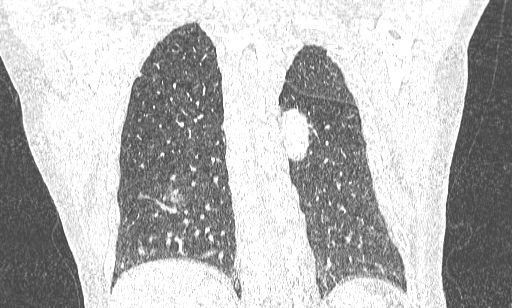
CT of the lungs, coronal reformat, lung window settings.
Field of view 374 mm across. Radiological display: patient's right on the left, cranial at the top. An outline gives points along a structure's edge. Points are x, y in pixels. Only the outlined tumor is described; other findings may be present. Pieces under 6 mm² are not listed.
{"findings": "This plane shows a nodule within the lower right lung, with aerated lung around it, about 14 by 12 mm.", "position": "Its edge follows 171,190 179,190 180,193 182,194 182,200 180,203 172,204 169,200 164,199 165,194 169,194.", "impression": "Suspicious for primary lung cancer."}